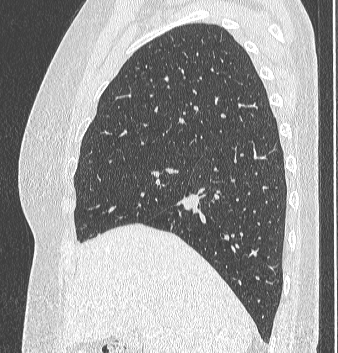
Thoracic CT, sagittal reformatted image through the right lung, lung window settings.
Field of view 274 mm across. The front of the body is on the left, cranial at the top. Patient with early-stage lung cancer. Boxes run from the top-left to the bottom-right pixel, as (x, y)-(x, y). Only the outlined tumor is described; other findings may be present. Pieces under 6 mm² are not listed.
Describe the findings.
There is a nodule within the right lung, with aerated lung around it, measuring about 22 by 17 mm on this plane. This is the known early-stage lung cancer.
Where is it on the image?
Its bounding box is (181, 191)-(200, 211).